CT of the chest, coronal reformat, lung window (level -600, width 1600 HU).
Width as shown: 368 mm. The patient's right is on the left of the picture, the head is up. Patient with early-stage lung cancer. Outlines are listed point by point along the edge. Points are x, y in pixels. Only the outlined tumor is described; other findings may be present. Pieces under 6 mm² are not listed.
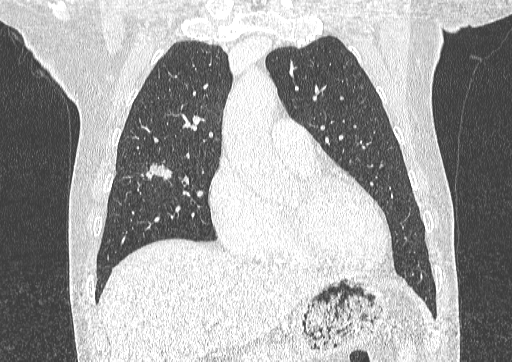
FINDINGS: A nodule is seen in the mid right lung, surrounded by aerated lung; it measures about 18 by 12 mm here. Its edge follows (151, 164) (161, 164) (166, 170) (168, 168) (170, 176) (167, 180) (166, 178) (160, 178) (158, 176) (154, 176) (153, 178) (152, 177) (148, 178) (146, 174).
IMPRESSION: This is the known early-stage lung cancer.